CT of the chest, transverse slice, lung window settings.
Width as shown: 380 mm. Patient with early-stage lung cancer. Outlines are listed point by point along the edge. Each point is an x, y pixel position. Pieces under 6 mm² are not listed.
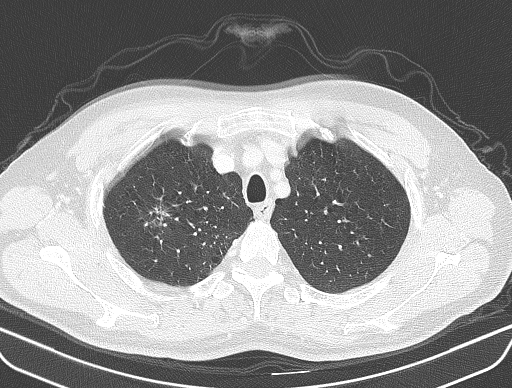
{"findings": "There is a lesion within the upper right lung, with aerated lung around it, measuring about 29 by 18 mm on this slice.", "position": "Its outline runs through 162,194 162,204 165,207 169,206 172,211 167,216 168,219 154,220 167,221 165,223 166,226 163,230 155,232 150,230 146,224 147,225 150,221 148,217 149,212 153,207 160,203 160,197 162,196.", "impression": "In keeping with the known early-stage lung cancer."}